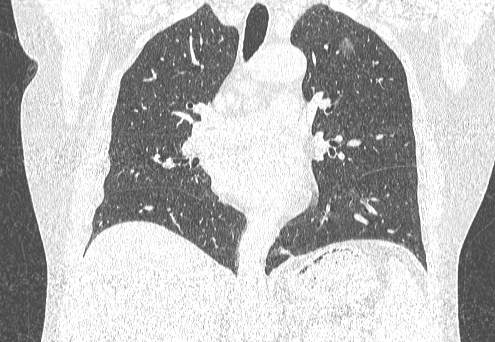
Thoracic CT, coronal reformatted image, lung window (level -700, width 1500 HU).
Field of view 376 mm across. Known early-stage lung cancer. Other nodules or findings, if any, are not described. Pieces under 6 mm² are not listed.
Description: A nodule is seen in the upper left lung, surrounded by aerated lung; it measures about 1.6 x 1.4 cm here.
Summary: In keeping with the known early-stage lung cancer.